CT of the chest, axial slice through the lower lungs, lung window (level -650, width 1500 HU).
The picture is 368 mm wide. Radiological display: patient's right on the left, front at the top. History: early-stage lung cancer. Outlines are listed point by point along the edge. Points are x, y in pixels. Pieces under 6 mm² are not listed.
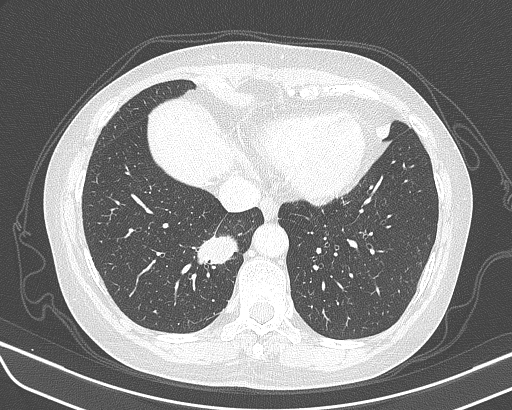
- Findings: A solid mass is seen within the lower right lung; it measures about 3.3 x 2.3 cm here.
- Position: Its outline runs through 214,233 218,235 225,233 233,236 236,239 239,247 236,252 226,260 225,264 222,265 219,263 218,266 214,268 211,264 207,262 205,265 202,266 198,261 197,254 198,250 203,244 203,242 209,239.
- Impression: In keeping with the known early-stage lung cancer.